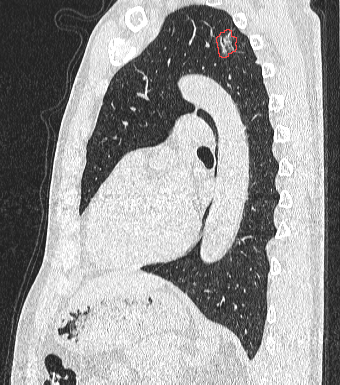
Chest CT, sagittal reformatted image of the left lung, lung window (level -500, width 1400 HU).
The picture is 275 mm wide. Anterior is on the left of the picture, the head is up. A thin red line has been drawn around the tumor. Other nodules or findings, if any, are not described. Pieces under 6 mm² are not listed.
- Findings: A nodule is seen within the upper left lung, with aerated lung around it; it measures about 2.2 x 1.7 cm here.
- Impression: Concerning for primary lung cancer.